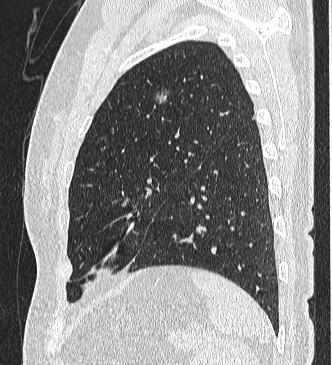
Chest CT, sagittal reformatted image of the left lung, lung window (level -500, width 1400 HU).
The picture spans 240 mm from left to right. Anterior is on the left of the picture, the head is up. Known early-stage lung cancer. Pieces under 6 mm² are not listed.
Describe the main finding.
There is a nodule within the left lung, with aerated lung around it, measuring about 1.6 x 1.2 cm on this plane. In keeping with the known early-stage lung cancer.